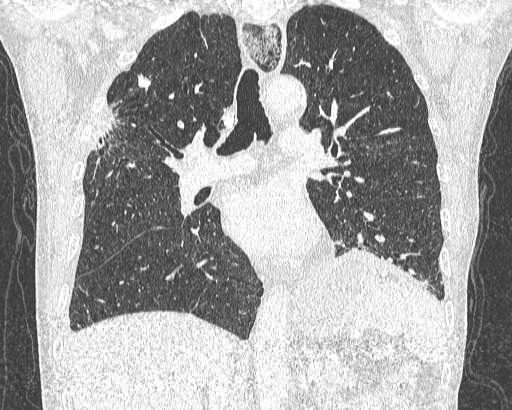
Thoracic CT, coronal reconstruction, lung window (level -600, width 1600 HU).
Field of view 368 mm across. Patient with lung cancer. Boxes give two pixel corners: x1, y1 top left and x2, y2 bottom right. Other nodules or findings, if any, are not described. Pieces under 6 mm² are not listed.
{"findings": "Mass in the mid right lung, about 31 x 18 mm in this plane.", "position": "x1=94 y1=109 x2=120 y2=146.", "impression": "In keeping with the known lung cancer."}